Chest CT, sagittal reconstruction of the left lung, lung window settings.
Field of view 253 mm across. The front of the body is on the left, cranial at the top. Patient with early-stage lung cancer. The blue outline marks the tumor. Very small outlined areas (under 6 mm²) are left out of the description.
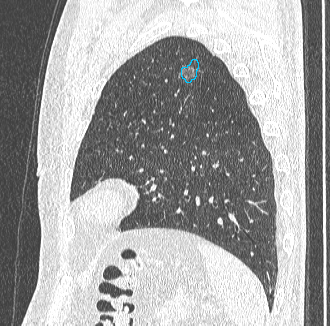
Findings: Nodule in the upper left lung, surrounded by aerated lung, about 18 x 12 mm in this plane.
IMPRESSION: This is the known early-stage lung cancer.